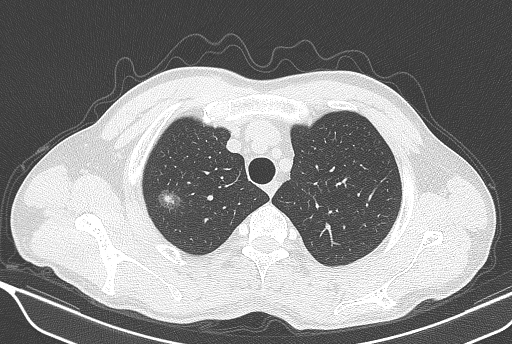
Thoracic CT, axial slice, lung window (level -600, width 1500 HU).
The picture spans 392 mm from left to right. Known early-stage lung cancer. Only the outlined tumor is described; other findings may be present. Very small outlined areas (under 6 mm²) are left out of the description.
FINDINGS: There is a nodule in the upper right lung, surrounded by aerated lung, measuring about 21 by 15 mm on this slice.
Impression: In keeping with the known early-stage lung cancer.